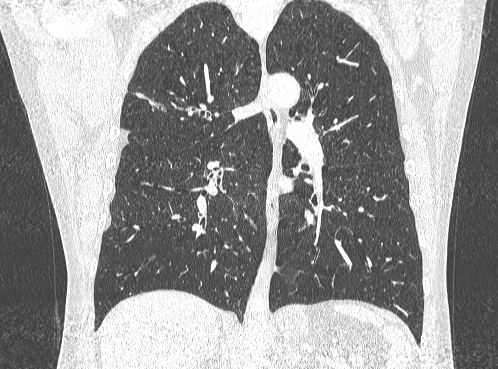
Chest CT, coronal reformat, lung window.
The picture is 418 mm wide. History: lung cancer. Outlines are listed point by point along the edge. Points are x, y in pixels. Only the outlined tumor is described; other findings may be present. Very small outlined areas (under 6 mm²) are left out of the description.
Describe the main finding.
Lesion within the right lung, with aerated lung around it, about 22 x 13 mm in this plane. Only the margin of the tumor lies in this plane.
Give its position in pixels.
Outline: (150, 100) (152, 100) (153, 102) (160, 102) (161, 104) (165, 104) (167, 110) (169, 112) (169, 116) (167, 118) (165, 118) (163, 116) (163, 111) (160, 109) (152, 111) (148, 110) (148, 102).